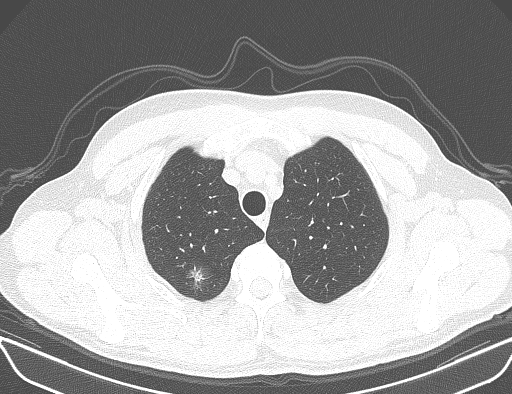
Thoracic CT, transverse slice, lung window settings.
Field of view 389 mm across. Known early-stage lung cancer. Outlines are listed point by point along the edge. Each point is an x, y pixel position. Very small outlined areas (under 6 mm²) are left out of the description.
Description: There is a nodule in the upper right lung, surrounded by aerated lung, posteriorly, measuring about 21 by 17 mm on this slice. Its outline runs through 194,266 198,268 199,267 204,268 207,272 206,285 201,288 199,287 196,293 192,291 193,287 189,284 186,277 188,272.
IMPRESSION: In keeping with the known early-stage lung cancer.